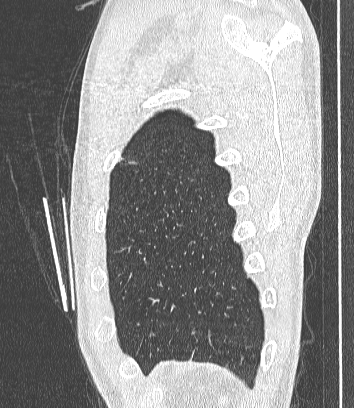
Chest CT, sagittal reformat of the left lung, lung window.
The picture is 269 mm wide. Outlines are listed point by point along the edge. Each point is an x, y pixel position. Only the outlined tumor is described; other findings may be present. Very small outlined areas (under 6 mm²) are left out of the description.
This plane shows a nodule in the mid left lung, surrounded by aerated lung, about 10 by 8 mm. This plane passes near the tumor's edge. Its edge follows 130,157 133,157 134,161 138,162 137,166 135,165 131,166 127,164 127,160.